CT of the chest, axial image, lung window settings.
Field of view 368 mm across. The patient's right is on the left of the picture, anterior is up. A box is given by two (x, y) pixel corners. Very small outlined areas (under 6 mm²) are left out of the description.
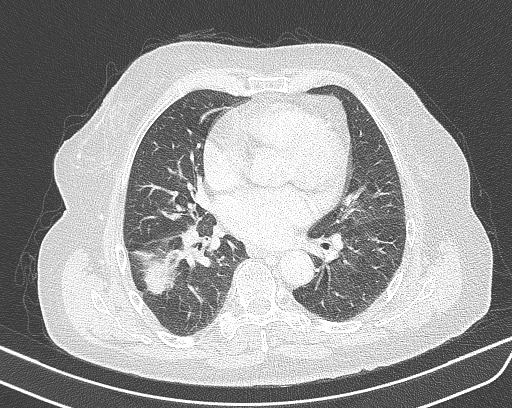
Solid mass within the mid right lung, with aerated lung around it, posteriorly, about 33 by 28 mm in this plane. Position: (141, 252)-(179, 292). Concerning for primary lung cancer.